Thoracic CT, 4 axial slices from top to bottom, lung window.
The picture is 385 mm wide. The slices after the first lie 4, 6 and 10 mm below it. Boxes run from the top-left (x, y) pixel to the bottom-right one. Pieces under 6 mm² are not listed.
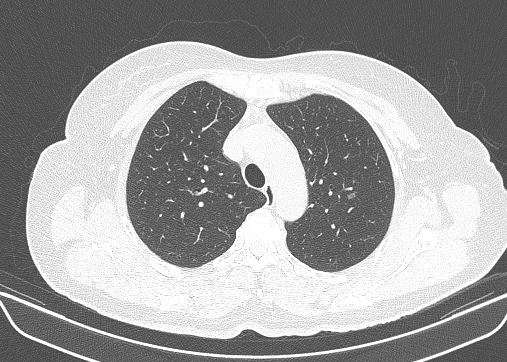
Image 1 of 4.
This slice shows a nodule in the upper left lung, surrounded by aerated lung, about 9 x 8 mm. Location on the image: (348, 191) to (357, 200).
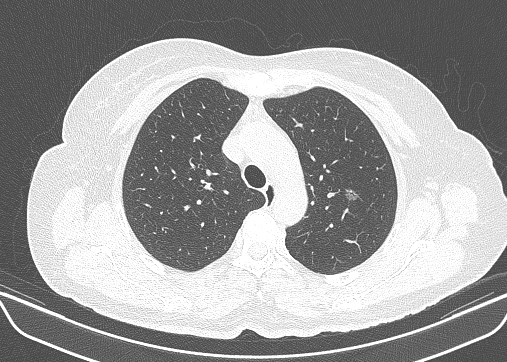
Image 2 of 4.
The nodule measures about 1.3 x 1.0 cm here. Location on the image: (345, 189) to (358, 202).
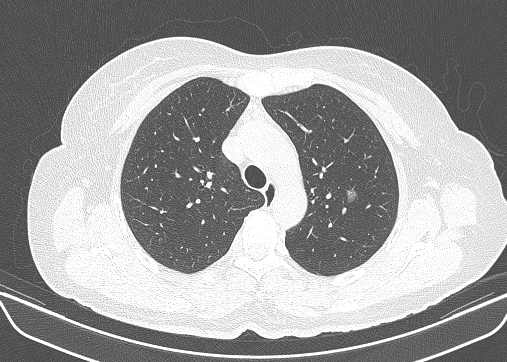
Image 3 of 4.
The nodule measures about 1.4 x 1.0 cm here. Location on the image: (345, 187) to (358, 203).
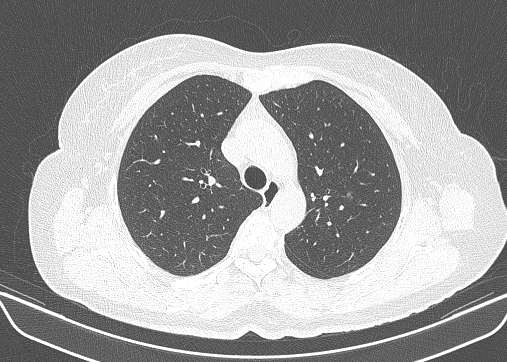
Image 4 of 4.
It measures about 11 by 6 mm on this slice. It lies within (346, 187) to (354, 200).
IMPRESSION: Nodule measuring 14 by 10 mm on its widest slice and 13 mm from top to bottom, volume about 0.85 mL. Suspicious for primary lung cancer.